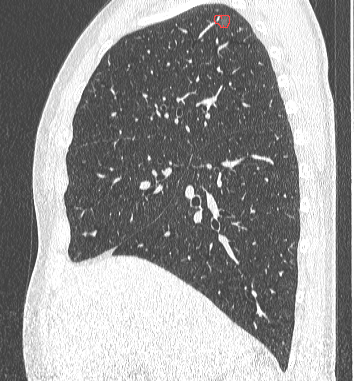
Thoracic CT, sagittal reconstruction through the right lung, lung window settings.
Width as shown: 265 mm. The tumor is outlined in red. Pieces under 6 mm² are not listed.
- Findings: Nodule within the upper right lung, with aerated lung around it, about 11 x 9 mm in this plane.
- Impression: Primary lung cancer should be considered.